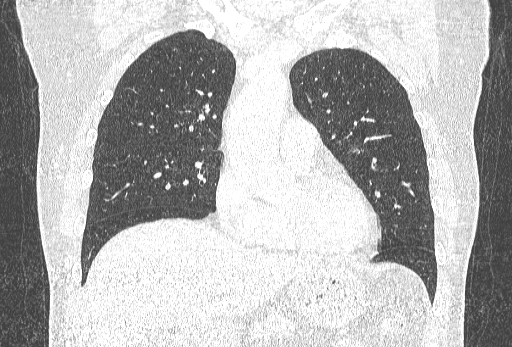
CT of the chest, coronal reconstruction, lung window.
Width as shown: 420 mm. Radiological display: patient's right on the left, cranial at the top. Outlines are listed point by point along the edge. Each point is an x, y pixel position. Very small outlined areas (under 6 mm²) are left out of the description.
Findings: There is a nodule within the mid left lung, with aerated lung around it, measuring about 13 x 8 mm on this plane. Outline: 359,145 363,146 364,148 363,151 361,153 359,153 358,151 354,154 351,153 350,149 353,146.
Conclusion: Primary lung cancer should be considered.